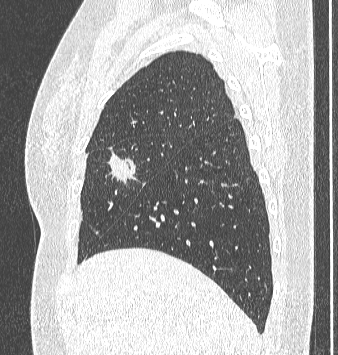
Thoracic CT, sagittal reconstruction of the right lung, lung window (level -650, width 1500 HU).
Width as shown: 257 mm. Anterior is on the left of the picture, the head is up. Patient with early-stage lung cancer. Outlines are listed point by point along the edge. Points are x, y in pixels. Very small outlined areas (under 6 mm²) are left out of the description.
On this image: There is a solid nodule within the mid right lung, with aerated lung around it, anteriorly, measuring about 2.5 x 2.0 cm on this plane. Its edge follows (122, 155) (123, 161) (125, 158) (125, 155) (126, 157) (129, 157) (136, 166) (133, 179) (130, 182) (124, 183) (118, 182) (113, 177) (110, 170) (110, 166) (108, 164) (108, 161) (110, 158) (112, 157) (119, 158).
Summary: This is the known early-stage lung cancer.